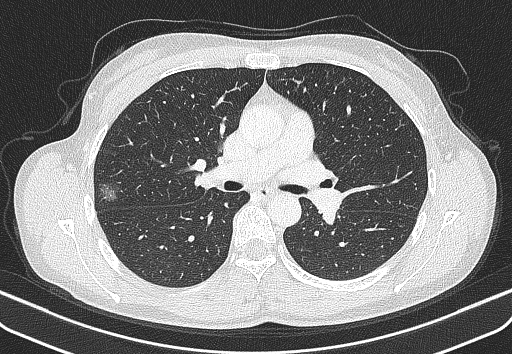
Chest CT, axial image, lung window settings.
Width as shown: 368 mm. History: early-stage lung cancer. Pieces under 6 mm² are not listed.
{"findings": "Nodule in the mid right lung, surrounded by aerated lung, about 1.6 x 1.4 cm in this plane.", "impression": "This is the known early-stage lung cancer."}